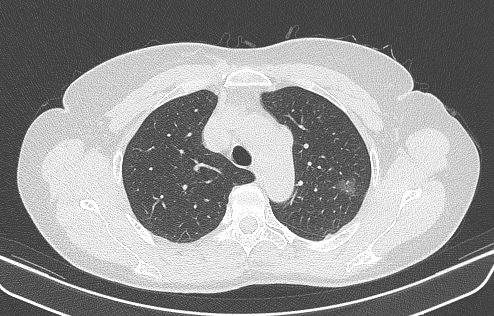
Thoracic CT, 4 axial slices from top to bottom, lung window (level -600, width 1600 HU).
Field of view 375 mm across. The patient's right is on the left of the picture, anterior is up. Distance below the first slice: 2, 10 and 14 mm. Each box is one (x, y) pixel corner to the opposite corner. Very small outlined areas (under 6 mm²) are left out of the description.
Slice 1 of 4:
There is a nodule within the upper left lung, with aerated lung around it, measuring about 17 by 17 mm on this slice. Position: (337, 178) to (356, 196).
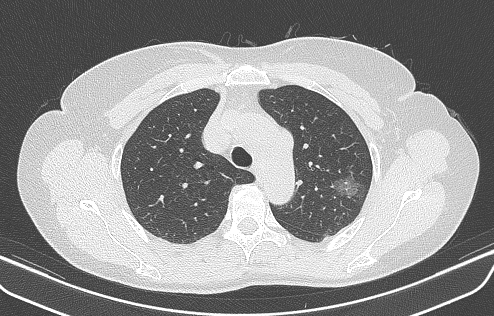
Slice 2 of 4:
At this level it is about 20 by 18 mm. Location on the image: (333, 175) to (358, 197).
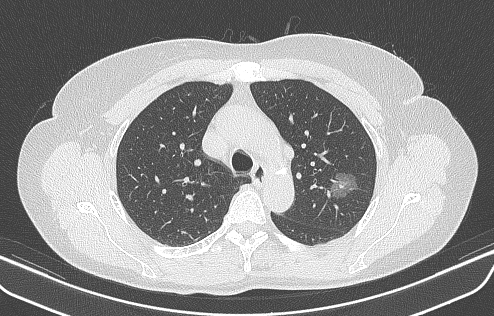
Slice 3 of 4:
It measures about 23 x 20 mm on this slice. Its bounding box is (331, 172) to (356, 196).
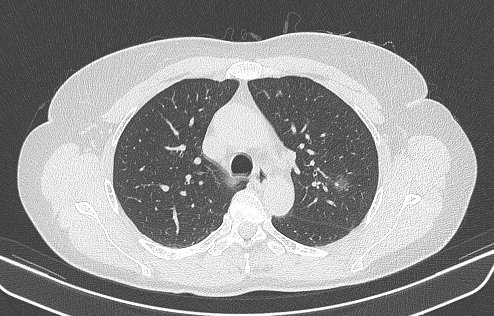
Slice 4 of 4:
There is a nodule in the left lung, surrounded by aerated lung, measuring about 17 x 14 mm on this slice. It lies within (333, 174) to (353, 191).
Impression: Nodule measuring 2.3 x 2.0 cm on its widest slice and 20 mm from top to bottom, volume about 4.2 mL. Concerning for primary lung cancer.